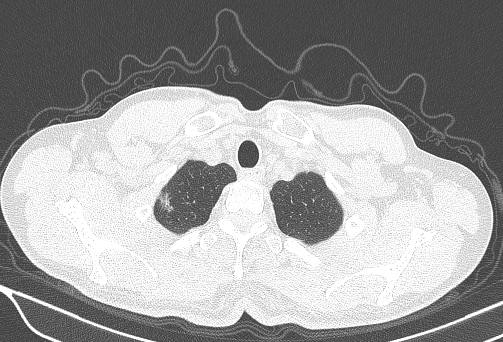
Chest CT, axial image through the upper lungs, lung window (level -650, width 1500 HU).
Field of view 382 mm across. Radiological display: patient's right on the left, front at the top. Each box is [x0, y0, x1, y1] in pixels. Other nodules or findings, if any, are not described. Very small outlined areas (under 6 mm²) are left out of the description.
Description: A nodule is seen within the upper right lung; it measures about 17 x 11 mm here. Location on the image: [158, 192, 173, 211].
IMPRESSION: Concerning for primary lung cancer.